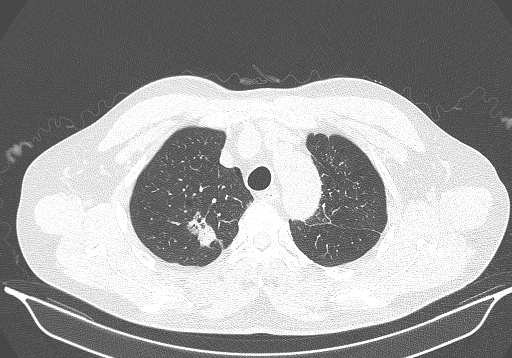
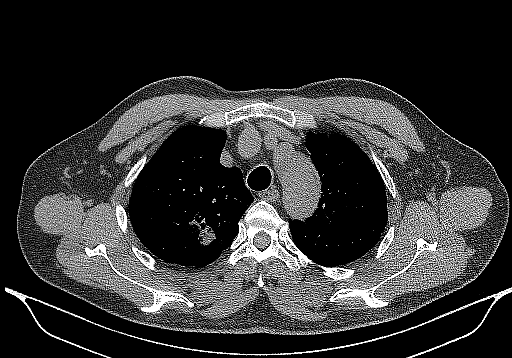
Thoracic CT, axial slice through the upper lungs, shown in a lung window and a soft-tissue window.
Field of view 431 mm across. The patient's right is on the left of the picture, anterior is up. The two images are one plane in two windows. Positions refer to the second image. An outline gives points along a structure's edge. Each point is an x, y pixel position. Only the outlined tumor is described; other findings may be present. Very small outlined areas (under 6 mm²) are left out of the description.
Mass within the upper right lung, with aerated lung around it, toward the back, about 3.3 x 2.4 cm in this plane. Its outline runs through (197, 210) (200, 211) (202, 216) (206, 219) (205, 222) (207, 224) (209, 223) (210, 227) (214, 230) (215, 236) (218, 236) (211, 245) (207, 245) (206, 247) (200, 245) (200, 241) (198, 240) (197, 236) (188, 227) (189, 220) (195, 215) (194, 213). Primary lung cancer should be considered.